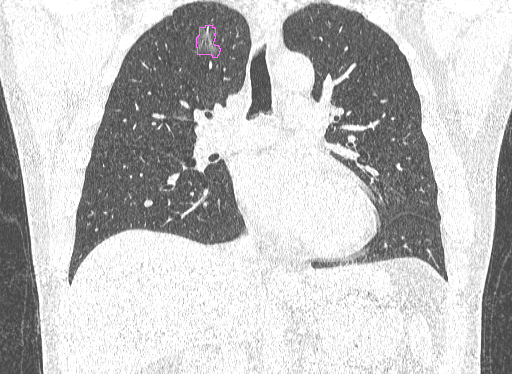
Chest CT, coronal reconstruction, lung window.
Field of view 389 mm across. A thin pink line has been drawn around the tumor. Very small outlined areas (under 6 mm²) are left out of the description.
There is a nodule in the upper right lung, surrounded by aerated lung, measuring about 2.5 x 2.0 cm on this plane. Concerning for primary lung cancer.